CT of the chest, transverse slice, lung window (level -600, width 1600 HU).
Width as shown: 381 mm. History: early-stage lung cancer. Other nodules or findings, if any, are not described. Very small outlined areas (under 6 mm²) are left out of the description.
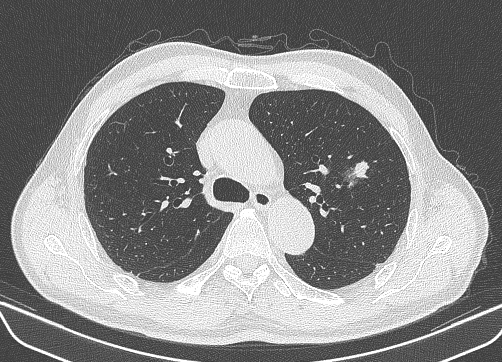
On this image: This slice shows a nodule within the left lung, with aerated lung around it, about 24 by 16 mm.
Conclusion: This is the known early-stage lung cancer.